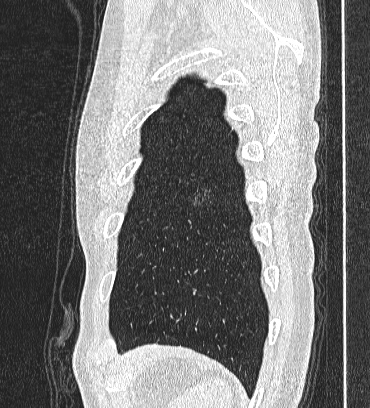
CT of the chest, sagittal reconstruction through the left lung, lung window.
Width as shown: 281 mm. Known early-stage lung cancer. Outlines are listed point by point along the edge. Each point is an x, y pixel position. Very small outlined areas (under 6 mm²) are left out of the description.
This plane shows a pure ground-glass nodule within the mid left lung, with aerated lung around it, about 17 x 13 mm. Its outline runs through 201,188 204,188 205,190 210,190 209,202 203,204 193,203 192,200 190,199 190,193 196,193. In keeping with the known early-stage lung cancer.